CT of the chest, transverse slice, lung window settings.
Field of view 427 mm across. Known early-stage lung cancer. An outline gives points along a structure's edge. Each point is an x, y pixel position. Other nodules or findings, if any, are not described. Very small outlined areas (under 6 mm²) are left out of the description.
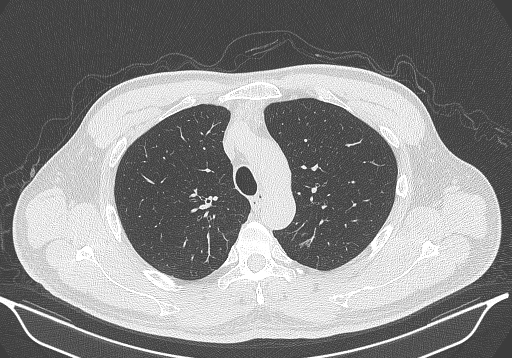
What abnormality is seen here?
This slice shows a nodule in the upper left lung, surrounded by aerated lung, posteriorly, about 14 by 11 mm. This is the known early-stage lung cancer.
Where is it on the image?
Its outline runs through 311,236 314,239 311,248 306,250 302,249 299,244 301,242 302,243 305,242 307,239 306,237.